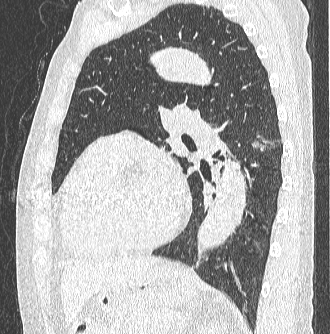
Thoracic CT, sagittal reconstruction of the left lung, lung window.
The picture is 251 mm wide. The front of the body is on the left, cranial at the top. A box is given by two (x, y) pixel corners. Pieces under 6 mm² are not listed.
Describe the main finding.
A nodule is seen in the mid left lung, surrounded by aerated lung, posteriorly; it measures about 15 by 12 mm here. Primary lung cancer should be considered.
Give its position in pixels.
Location on the image: (251, 134)-(269, 148).